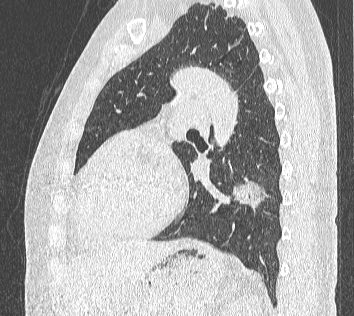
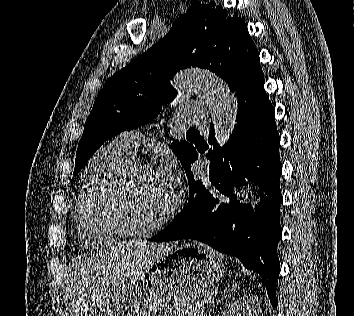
Thoracic CT, sagittal reconstruction of the left lung, lung window, then mediastinal window.
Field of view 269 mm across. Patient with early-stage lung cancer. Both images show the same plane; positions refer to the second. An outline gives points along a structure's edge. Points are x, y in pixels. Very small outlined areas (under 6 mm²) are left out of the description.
{"findings": "Nodule in the lower left lung, posteriorly, about 2.6 x 2.4 cm in this plane.", "position": "Its outline runs through 253,179 258,180 260,183 260,186 264,188 265,199 259,204 259,206 253,208 251,207 250,203 247,203 246,206 241,206 240,203 235,202 234,200 233,190 235,184 241,184 243,186 248,180.", "impression": "This is the known early-stage lung cancer."}